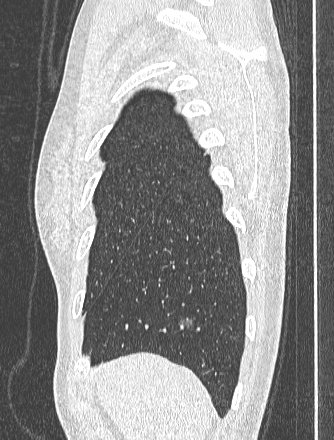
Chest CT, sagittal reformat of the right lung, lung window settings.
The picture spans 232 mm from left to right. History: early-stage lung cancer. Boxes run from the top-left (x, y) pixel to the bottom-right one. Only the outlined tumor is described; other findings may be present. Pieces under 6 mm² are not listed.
Description: There is a nodule within the lower right lung, with aerated lung around it, measuring about 10 by 8 mm on this plane. It lies within (180, 317) to (192, 326).
Impression: In keeping with the known early-stage lung cancer.